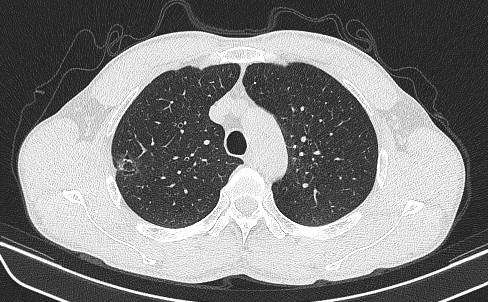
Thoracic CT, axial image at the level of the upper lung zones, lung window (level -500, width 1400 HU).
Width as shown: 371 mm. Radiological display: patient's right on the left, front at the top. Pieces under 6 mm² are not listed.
FINDINGS: There is a nodule within the upper right lung, with aerated lung around it, measuring about 17 x 15 mm on this slice.
Summary: Primary lung cancer should be considered.